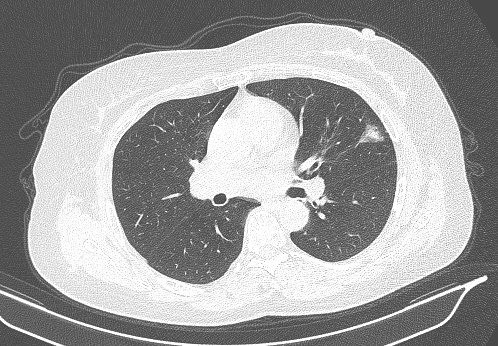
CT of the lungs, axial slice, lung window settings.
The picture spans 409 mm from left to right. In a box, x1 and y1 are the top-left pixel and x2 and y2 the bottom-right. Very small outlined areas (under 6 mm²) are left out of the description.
On this image: This slice shows a solid nodule in the mid left lung, surrounded by aerated lung, toward the front, about 2.0 x 1.6 cm. Location on the image: x1=360 y1=125 x2=383 y2=143.
Conclusion: Concerning for primary lung cancer.